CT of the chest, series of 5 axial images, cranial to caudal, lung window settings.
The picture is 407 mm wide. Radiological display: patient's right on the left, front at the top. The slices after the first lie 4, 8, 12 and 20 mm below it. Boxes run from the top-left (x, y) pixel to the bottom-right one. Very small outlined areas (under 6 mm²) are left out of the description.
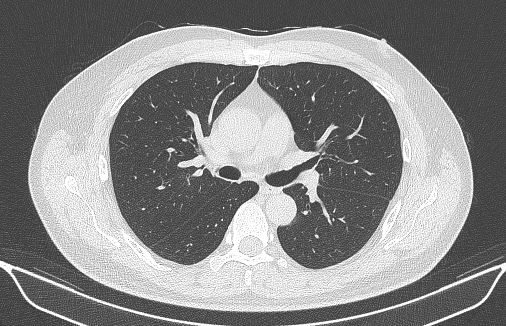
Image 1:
Nodule within the mid right lung, with aerated lung around it, about 7 x 6 mm in this plane. This slice lies near the upper end of the tumor. Location on the image: (184, 174) to (189, 180).
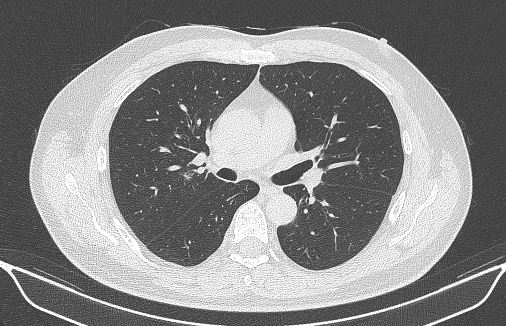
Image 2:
The nodule measures about 12 by 11 mm here. Location on the image: (180, 169) to (194, 181).
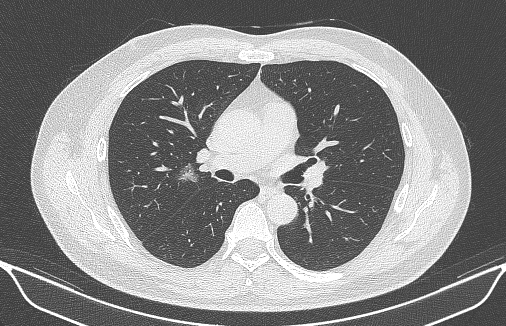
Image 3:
At this level it is about 17 x 16 mm.
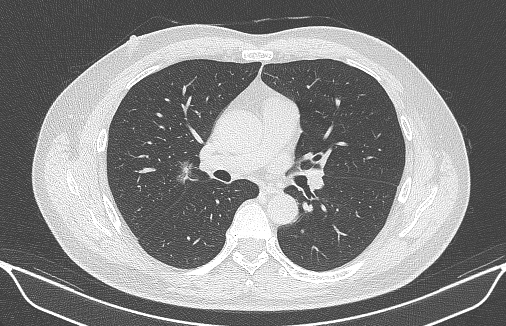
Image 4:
It measures about 24 x 21 mm on this slice.
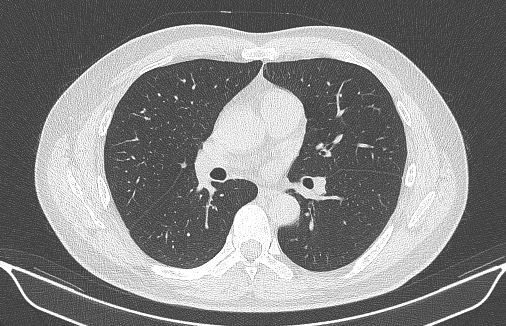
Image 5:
It measures about 14 x 9 mm on this slice. It lies within (175, 159) to (190, 169).
Impression: The nodule measures 2.4 x 2.1 cm at its widest and spans 25 mm craniocaudally. Suspicious for primary lung cancer.